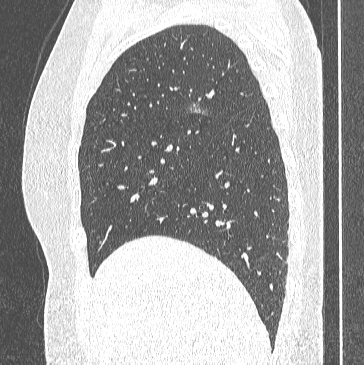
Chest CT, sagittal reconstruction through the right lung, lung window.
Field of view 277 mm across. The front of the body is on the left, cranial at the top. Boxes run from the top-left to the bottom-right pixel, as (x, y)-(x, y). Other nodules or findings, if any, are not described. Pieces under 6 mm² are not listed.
Description: Nodule within the right lung, with aerated lung around it, about 16 x 11 mm in this plane. It lies within (187, 103)-(206, 116).
Impression: Concerning for primary lung cancer.